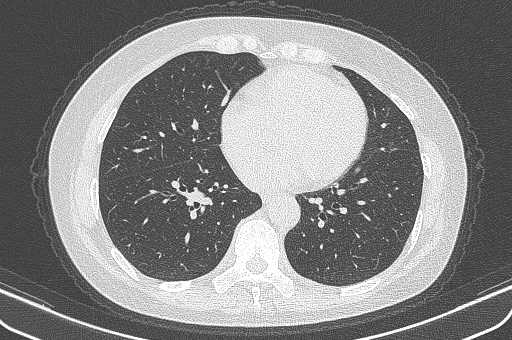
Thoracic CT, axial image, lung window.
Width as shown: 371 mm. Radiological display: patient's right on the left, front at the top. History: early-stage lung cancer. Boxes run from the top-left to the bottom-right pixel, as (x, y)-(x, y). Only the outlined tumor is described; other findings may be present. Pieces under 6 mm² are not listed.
A nodule is seen in the left lung, surrounded by aerated lung; it measures about 8 by 4 mm here. This slice lies near the lower end of the tumor. Its bounding box is (387, 146)-(396, 152).